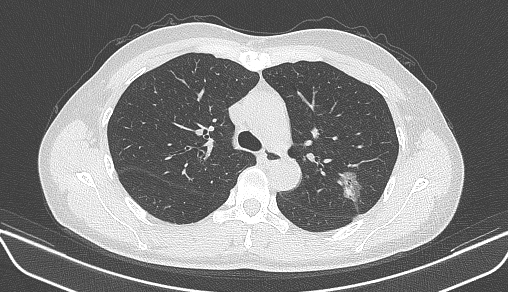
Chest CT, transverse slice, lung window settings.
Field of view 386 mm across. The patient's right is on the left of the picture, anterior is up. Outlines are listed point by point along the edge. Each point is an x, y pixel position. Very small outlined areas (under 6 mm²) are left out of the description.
On this image: There is a nodule within the left lung, with aerated lung around it, toward the back, measuring about 24 by 16 mm on this slice. Its edge follows 344,172 352,173 355,176 355,179 358,181 358,183 361,186 360,188 362,191 361,195 353,201 350,200 345,195 344,191 341,188 342,186 338,184 337,182 340,174.
IMPRESSION: Concerning for primary lung cancer.